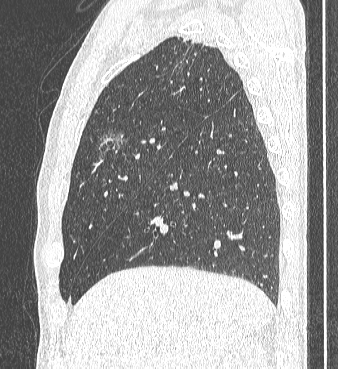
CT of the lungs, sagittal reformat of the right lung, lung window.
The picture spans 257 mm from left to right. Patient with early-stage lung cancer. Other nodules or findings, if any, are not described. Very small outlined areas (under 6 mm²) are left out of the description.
A lesion is seen within the mid right lung, with aerated lung around it, toward the front; it measures about 26 by 20 mm here. This is the known early-stage lung cancer.